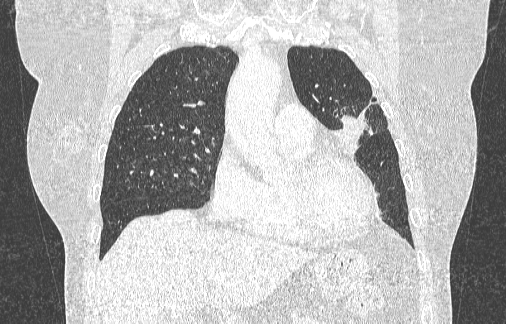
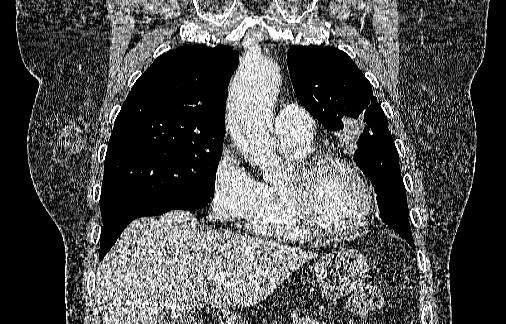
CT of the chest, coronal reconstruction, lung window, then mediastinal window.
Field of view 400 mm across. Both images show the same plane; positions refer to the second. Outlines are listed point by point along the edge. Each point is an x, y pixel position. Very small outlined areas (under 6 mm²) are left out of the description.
FINDINGS: This plane shows a lesion in the mid left lung, about 22 by 20 mm. Only the margin of the tumor lies in this plane. It has a median CT number of about 50 HU. Its outline runs through 344,114 347,118 349,116 351,118 358,118 359,114 363,115 366,124 365,129 362,130 361,132 356,132 355,130 354,132 345,133 343,130 344,124 342,122 342,116.